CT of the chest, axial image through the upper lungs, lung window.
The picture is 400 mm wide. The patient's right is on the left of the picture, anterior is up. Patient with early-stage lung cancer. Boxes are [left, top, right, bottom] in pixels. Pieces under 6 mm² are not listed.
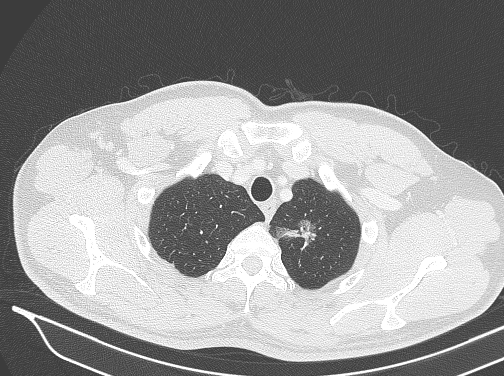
This slice shows a mass in the upper left lung, about 33 by 21 mm. Location on the image: [276, 220, 316, 245]. In keeping with the known early-stage lung cancer.